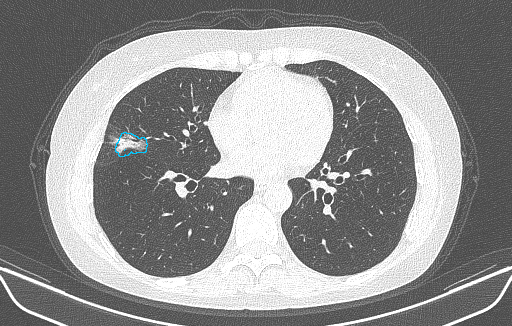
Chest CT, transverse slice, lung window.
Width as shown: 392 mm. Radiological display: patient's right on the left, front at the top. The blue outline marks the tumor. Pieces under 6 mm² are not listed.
On this image: A nodule is seen within the lower right lung, with aerated lung around it; it measures about 24 by 19 mm here.
Summary: Concerning for primary lung cancer.